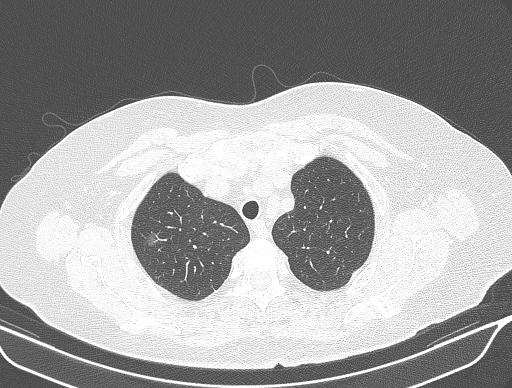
Thoracic CT, 6 axial slices from top to bottom, lung window (level -700, width 1500 HU).
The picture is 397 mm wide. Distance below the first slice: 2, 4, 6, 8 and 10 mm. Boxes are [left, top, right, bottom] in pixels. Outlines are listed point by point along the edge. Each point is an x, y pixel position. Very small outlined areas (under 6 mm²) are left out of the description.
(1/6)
This slice shows a pure ground-glass nodule within the upper right lung, with aerated lung around it, about 14 x 12 mm. Location on the image: [147, 234, 162, 250].
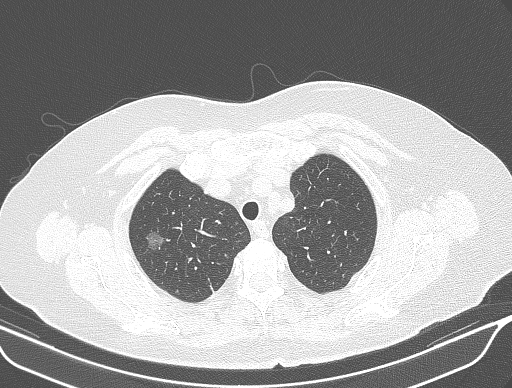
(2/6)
At this level it is about 16 by 14 mm. Location on the image: [147, 232, 164, 251].
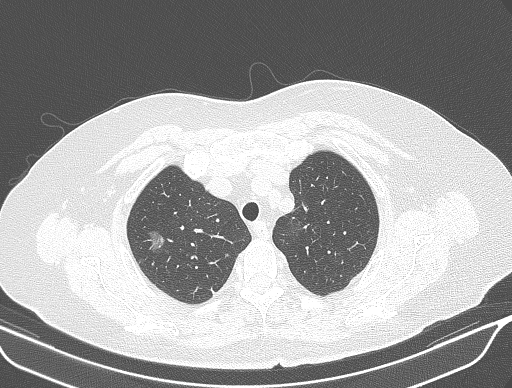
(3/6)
At this level it is about 1.5 x 1.4 cm. Location on the image: [148, 232, 164, 250].
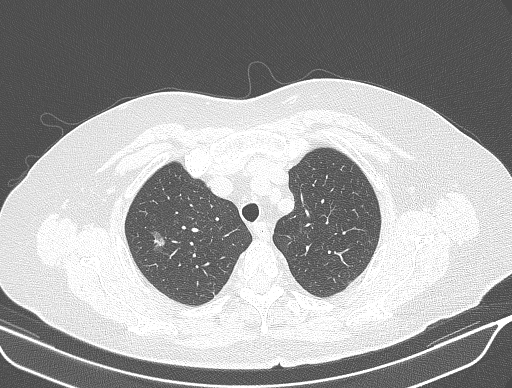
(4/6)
It measures about 15 by 12 mm on this slice. Location on the image: [151, 231, 165, 249].
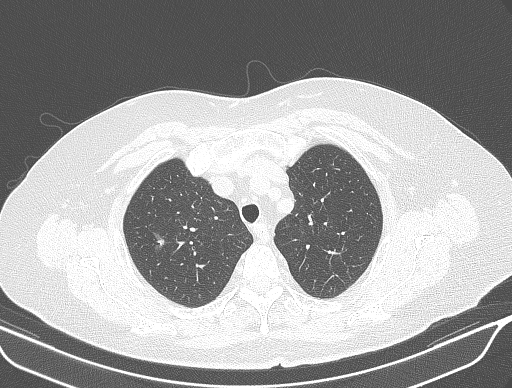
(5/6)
It measures about 15 by 8 mm on this slice. Its edge follows 154,232 161,235 164,241 162,244 163,246 160,249 157,248 156,239 152,235.
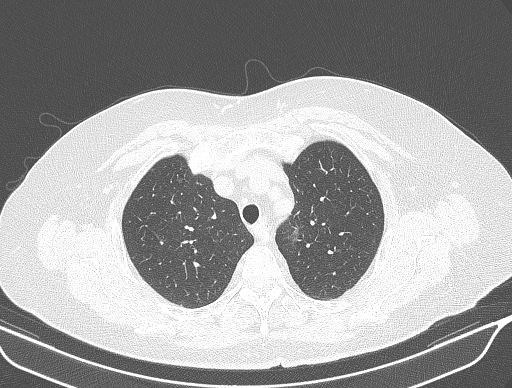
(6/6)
The nodule measures about 11 by 5 mm here. This slice lies near the lower end of the tumor. Its bounding box is [156, 235, 162, 248].
Impression: The pure ground-glass nodule measures 16 x 14 mm at its widest and spans 14 mm craniocaudally. Primary lung cancer should be considered.